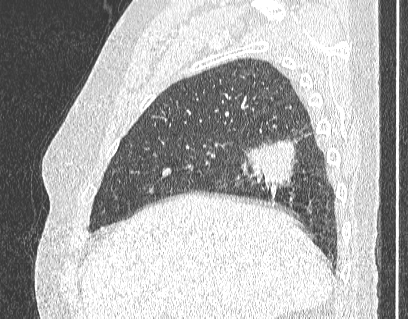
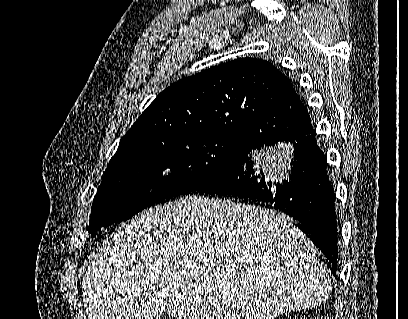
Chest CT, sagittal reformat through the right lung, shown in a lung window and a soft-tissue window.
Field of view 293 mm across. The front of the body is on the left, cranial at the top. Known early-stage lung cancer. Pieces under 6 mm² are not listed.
Findings: A solid mass is seen in the right lung, surrounded by aerated lung, toward the back; it measures about 40 by 36 mm here. It has a median density of about 35 HU.
Summary: This is the known early-stage lung cancer.